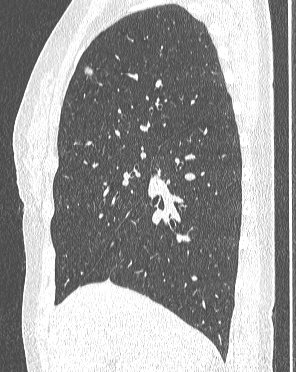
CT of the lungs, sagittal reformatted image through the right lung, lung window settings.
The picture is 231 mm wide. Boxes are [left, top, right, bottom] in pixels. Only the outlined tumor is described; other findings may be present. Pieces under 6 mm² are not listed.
Nodule in the upper right lung, surrounded by aerated lung, anteriorly, about 11 by 11 mm in this plane. Location on the image: [84, 64, 97, 75]. Suspicious for primary lung cancer.